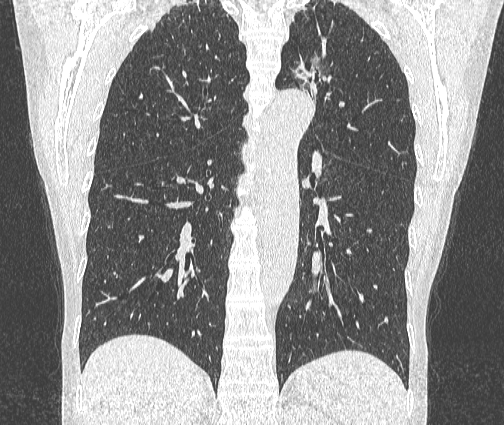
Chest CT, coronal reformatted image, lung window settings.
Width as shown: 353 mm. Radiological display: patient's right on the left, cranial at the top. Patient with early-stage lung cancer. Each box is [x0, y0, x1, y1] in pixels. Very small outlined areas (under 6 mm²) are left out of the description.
A lesion is seen within the upper left lung; it measures about 2.8 x 2.0 cm here. It lies within [299, 73, 332, 99]. In keeping with the known early-stage lung cancer.